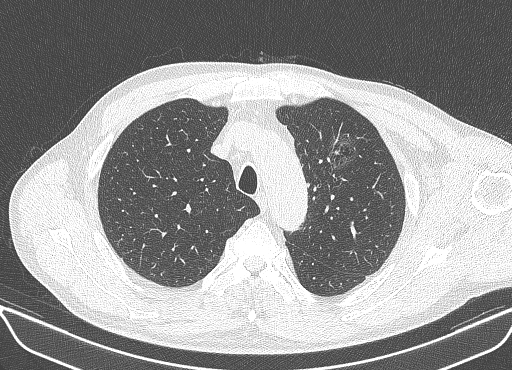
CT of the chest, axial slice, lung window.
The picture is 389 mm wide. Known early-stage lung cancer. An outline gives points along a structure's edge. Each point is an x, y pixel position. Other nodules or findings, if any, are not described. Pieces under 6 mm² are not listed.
{"findings": "This slice shows a lesion in the upper left lung, surrounded by aerated lung, toward the front, about 2.9 x 2.4 cm.", "position": "Its edge follows 342,134 344,134 348,140 352,142 357,148 355,154 356,156 349,165 342,168 333,169 331,168 330,164 327,161 328,157 327,153 329,150 329,144 332,141 330,138 332,136 338,137.", "impression": "In keeping with the known early-stage lung cancer."}